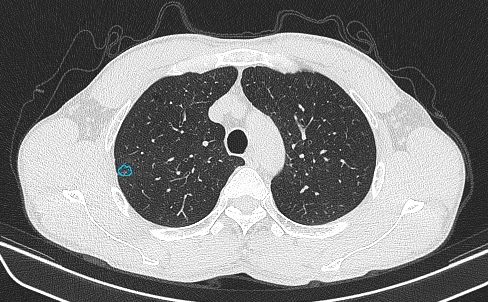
CT of the chest, transverse slice, lung window.
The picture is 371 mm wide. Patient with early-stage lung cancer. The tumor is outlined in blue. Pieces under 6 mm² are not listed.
On this image: This slice shows a nodule within the upper right lung, with aerated lung around it, about 9 x 7 mm. This slice lies near the upper end of the tumor.